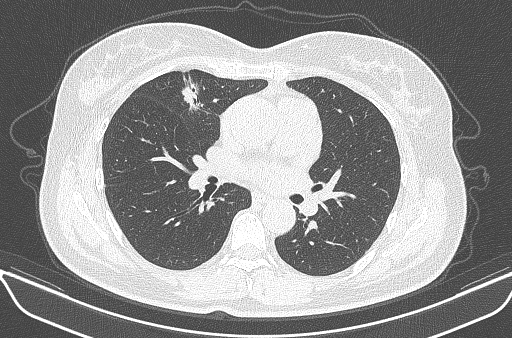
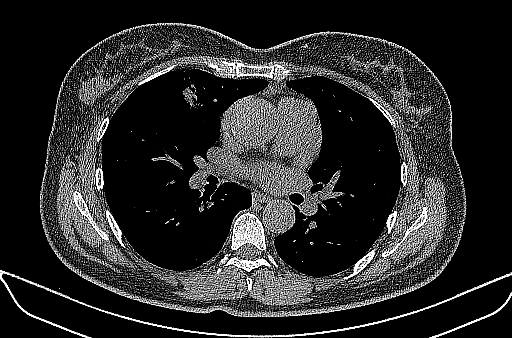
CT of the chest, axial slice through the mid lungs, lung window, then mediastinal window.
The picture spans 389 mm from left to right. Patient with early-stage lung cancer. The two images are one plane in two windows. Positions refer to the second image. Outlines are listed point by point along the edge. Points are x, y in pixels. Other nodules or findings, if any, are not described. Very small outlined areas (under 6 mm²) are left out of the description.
Findings: There is a solid nodule within the mid right lung, with aerated lung around it, toward the front, measuring about 21 x 18 mm on this slice. Its edge follows (195, 84) (198, 86) (197, 96) (199, 98) (198, 100) (200, 101) (201, 106) (198, 109) (190, 110) (188, 109) (187, 107) (188, 105) (186, 104) (185, 100) (181, 97) (182, 93) (181, 90) (190, 85).
Conclusion: This is the known early-stage lung cancer.